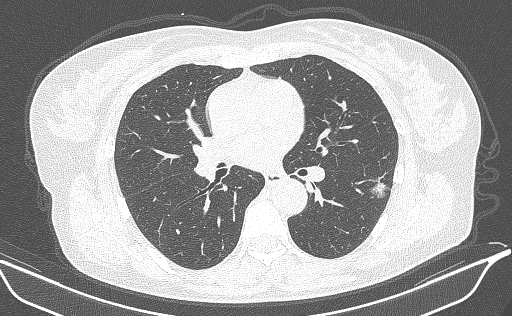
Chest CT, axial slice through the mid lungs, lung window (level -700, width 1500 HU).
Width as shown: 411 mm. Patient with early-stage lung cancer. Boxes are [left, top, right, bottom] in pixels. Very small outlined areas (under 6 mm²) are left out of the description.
There is a nodule within the mid left lung, with aerated lung around it, measuring about 16 x 14 mm on this slice. Position: [369, 182, 388, 198]. This is the known early-stage lung cancer.